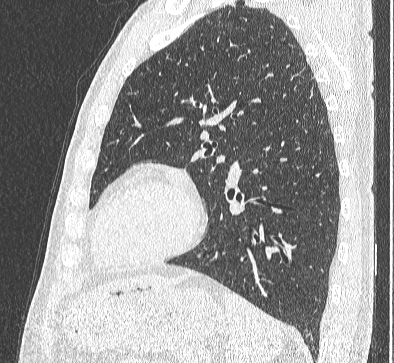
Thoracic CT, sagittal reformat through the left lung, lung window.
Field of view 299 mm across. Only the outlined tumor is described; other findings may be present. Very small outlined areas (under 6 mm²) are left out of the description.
There is a nodule within the upper left lung, with aerated lung around it, measuring about 1.7 x 1.0 cm on this plane. Only the margin of the tumor lies in this plane.